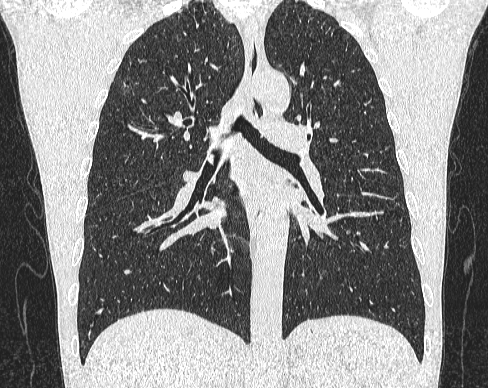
Thoracic CT, coronal reconstruction, lung window (level -500, width 1400 HU).
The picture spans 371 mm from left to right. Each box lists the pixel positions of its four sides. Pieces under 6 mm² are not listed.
There is a nodule in the upper right lung, surrounded by aerated lung, measuring about 10 x 8 mm on this plane. This plane passes near the tumor's edge. Position: left=121, top=82, right=131, bottom=92.